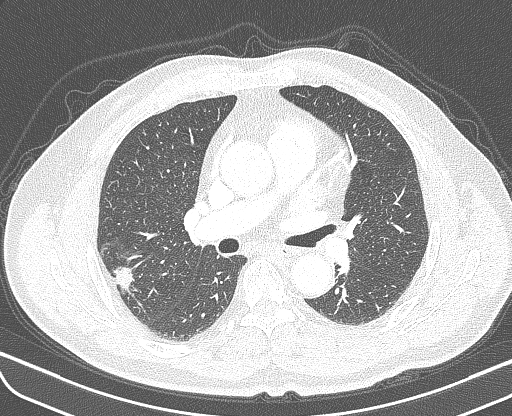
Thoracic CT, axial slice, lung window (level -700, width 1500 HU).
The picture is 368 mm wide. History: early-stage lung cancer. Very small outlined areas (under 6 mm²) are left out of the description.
Solid nodule in the mid right lung, toward the back, about 18 x 16 mm in this plane. In keeping with the known early-stage lung cancer.